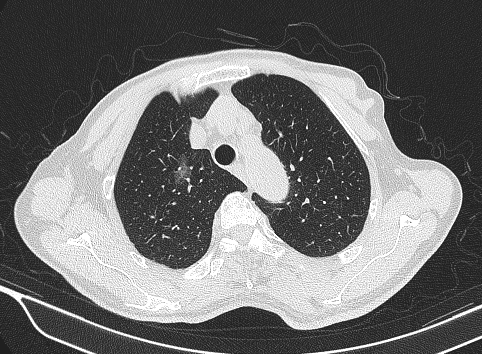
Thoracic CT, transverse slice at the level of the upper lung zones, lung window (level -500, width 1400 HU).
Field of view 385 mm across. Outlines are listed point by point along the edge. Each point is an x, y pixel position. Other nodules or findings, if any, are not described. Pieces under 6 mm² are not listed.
There is a nodule in the upper right lung, surrounded by aerated lung, measuring about 21 x 17 mm on this slice. Outline: 179,161 184,161 186,163 186,166 191,170 191,175 187,178 187,181 184,182 181,186 176,185 173,180 174,177 173,165. Suspicious for primary lung cancer.